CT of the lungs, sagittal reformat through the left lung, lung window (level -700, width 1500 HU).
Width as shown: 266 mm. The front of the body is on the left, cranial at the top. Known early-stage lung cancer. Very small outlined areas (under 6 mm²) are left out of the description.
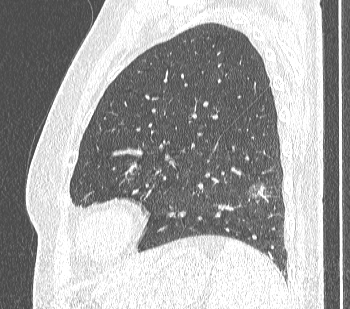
Description: This plane shows a nodule in the lower left lung, surrounded by aerated lung, toward the back, about 16 x 14 mm.
Impression: This is the known early-stage lung cancer.